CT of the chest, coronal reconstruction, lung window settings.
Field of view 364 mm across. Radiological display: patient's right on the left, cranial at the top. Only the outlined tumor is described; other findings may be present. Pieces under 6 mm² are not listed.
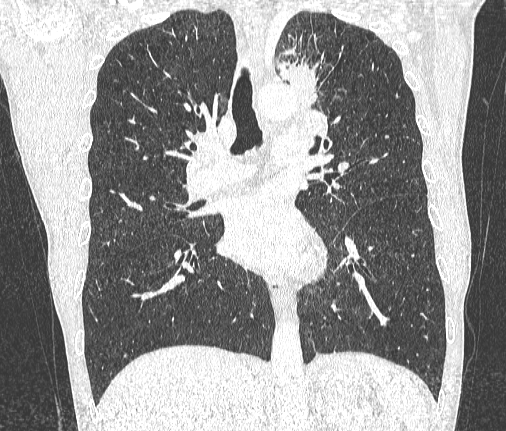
{"findings": "Mass within the upper left lung, about 5.0 x 3.2 cm in this plane.", "impression": "Suspicious for primary lung cancer."}